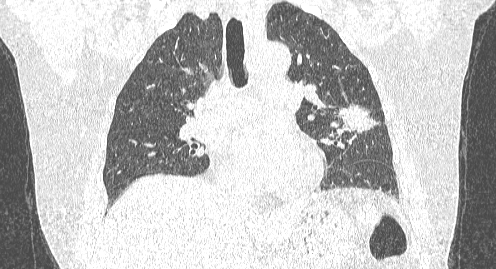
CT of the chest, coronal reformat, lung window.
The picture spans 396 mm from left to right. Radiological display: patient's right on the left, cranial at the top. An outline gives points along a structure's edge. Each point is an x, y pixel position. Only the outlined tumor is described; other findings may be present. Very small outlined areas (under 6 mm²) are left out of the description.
On this image: A solid mass is seen in the mid left lung, surrounded by aerated lung; it measures about 31 x 22 mm here. Outline: (344, 104) (363, 105) (364, 108) (369, 111) (370, 117) (375, 119) (375, 122) (372, 124) (370, 130) (353, 130) (345, 127) (341, 118) (338, 117) (338, 113) (342, 112).
Impression: Primary lung cancer should be considered.